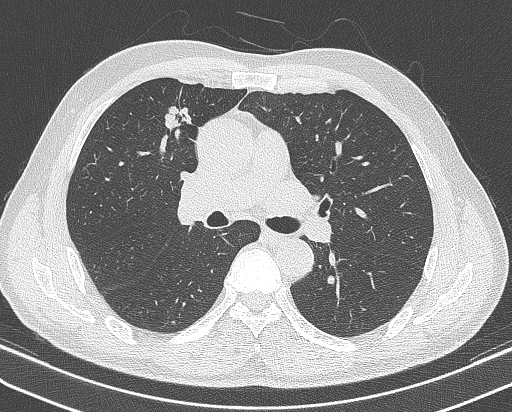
CT of the chest, axial image at the level of the middle lung zones, lung window (level -600, width 1600 HU).
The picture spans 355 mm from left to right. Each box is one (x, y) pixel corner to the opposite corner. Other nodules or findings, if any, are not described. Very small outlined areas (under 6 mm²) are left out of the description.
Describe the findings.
A lesion is seen within the mid right lung, with aerated lung around it, anteriorly; it measures about 2.0 x 2.0 cm here. Suspicious for primary lung cancer.
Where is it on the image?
Position: (164, 106) to (190, 129).